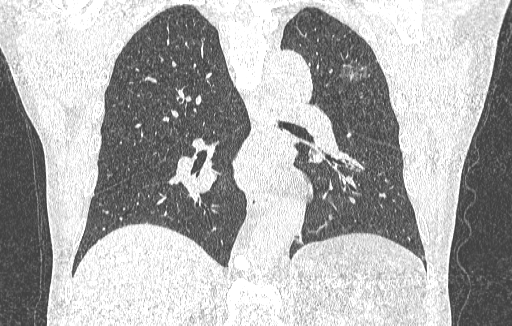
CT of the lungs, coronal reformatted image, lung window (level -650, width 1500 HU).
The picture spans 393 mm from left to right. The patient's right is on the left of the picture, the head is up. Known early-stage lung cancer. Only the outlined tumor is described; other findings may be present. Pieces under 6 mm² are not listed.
Description: This plane shows a nodule in the upper left lung, surrounded by aerated lung, about 2.1 x 1.9 cm.
Conclusion: This is the known early-stage lung cancer.